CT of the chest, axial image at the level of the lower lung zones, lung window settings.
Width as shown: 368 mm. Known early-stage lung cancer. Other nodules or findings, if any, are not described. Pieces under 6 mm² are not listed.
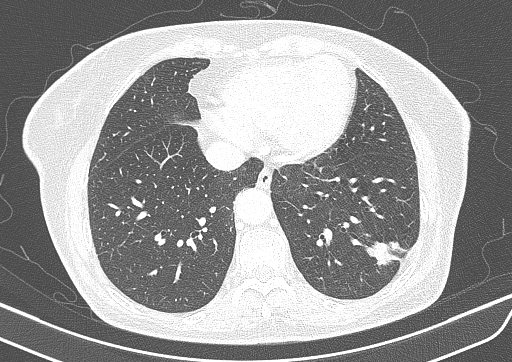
This slice shows a solid nodule within the lower left lung, posteriorly, about 30 x 18 mm. This is the known early-stage lung cancer.